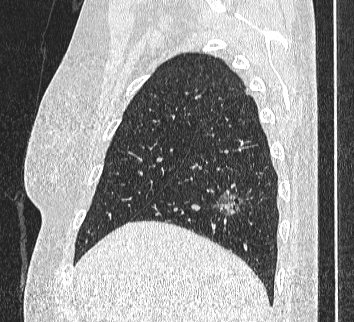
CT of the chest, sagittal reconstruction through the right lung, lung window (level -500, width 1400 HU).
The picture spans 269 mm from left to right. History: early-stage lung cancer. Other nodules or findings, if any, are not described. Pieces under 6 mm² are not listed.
Description: Nodule within the lower right lung, with aerated lung around it, posteriorly, about 26 by 23 mm in this plane.
IMPRESSION: This is the known early-stage lung cancer.